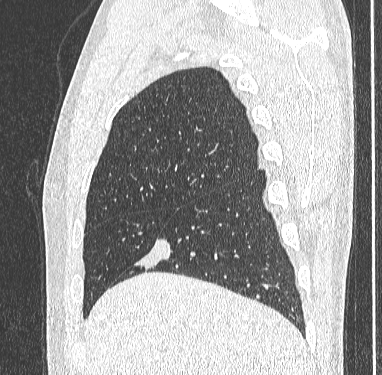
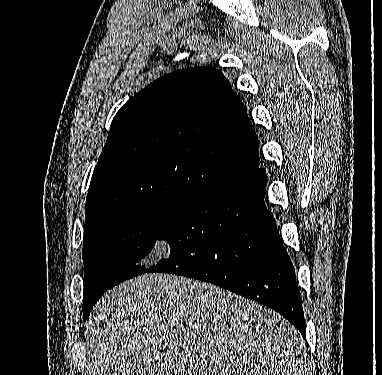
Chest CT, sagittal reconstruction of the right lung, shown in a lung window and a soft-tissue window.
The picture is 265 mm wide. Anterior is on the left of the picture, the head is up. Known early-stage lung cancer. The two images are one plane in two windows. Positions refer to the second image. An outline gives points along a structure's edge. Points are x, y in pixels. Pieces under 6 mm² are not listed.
On this image: There is a solid nodule in the lower right lung, surrounded by aerated lung, measuring about 29 x 16 mm on this plane. Its outline runs through (157, 238) (164, 238) (169, 244) (167, 259) (163, 260) (158, 266) (155, 266) (154, 264) (151, 270) (143, 269) (141, 264) (140, 266) (136, 266) (135, 261) (139, 260) (141, 257) (144, 257) (150, 251) (151, 247) (153, 246) (153, 242).
IMPRESSION: In keeping with the known early-stage lung cancer.